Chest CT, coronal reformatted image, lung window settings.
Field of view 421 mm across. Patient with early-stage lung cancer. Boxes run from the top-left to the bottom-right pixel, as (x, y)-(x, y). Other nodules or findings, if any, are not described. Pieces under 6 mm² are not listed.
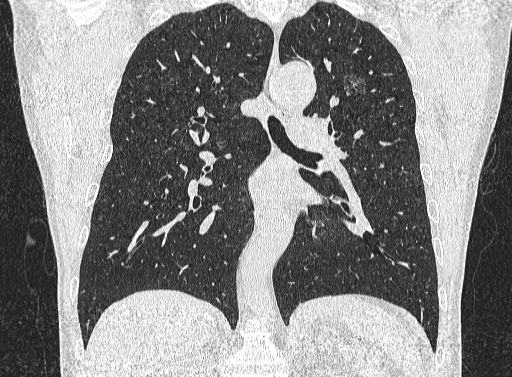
Findings: This plane shows a nodule within the upper left lung, with aerated lung around it, about 2.4 x 2.1 cm. It lies within (342, 71)-(367, 99).
Impression: This is the known early-stage lung cancer.